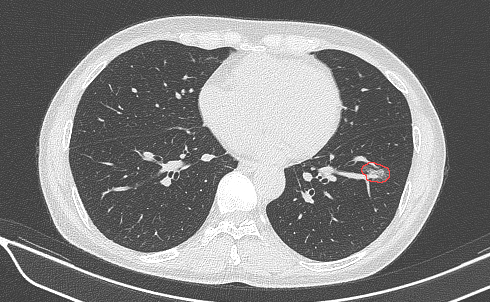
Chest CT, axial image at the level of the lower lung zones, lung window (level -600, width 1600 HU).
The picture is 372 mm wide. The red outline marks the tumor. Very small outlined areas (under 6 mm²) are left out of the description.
On this image: A nodule is seen in the lower left lung, surrounded by aerated lung; it measures about 21 x 14 mm here.
Summary: Concerning for primary lung cancer.